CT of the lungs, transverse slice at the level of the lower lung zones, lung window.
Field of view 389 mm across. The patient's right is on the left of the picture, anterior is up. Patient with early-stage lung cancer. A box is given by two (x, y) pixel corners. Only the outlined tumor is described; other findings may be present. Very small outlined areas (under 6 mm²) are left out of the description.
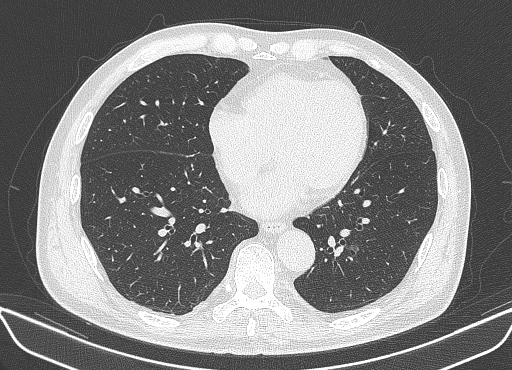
Nodule within the lower left lung, with aerated lung around it, posteriorly, about 14 x 12 mm in this plane. Its bounding box is (346, 241)-(362, 256). In keeping with the known early-stage lung cancer.